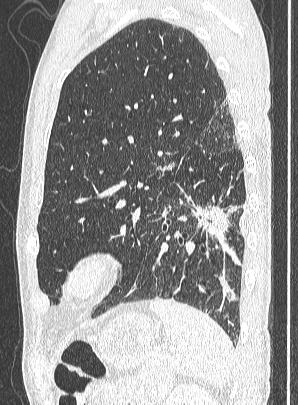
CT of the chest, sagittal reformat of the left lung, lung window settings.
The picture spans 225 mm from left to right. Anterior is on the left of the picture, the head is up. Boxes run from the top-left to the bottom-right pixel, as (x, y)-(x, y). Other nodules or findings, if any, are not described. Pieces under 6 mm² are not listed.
- Findings: A mass is seen in the left lung, toward the back; it measures about 35 by 23 mm here.
- Position: Its bounding box is (189, 207)-(230, 231).
- Impression: Concerning for primary lung cancer.